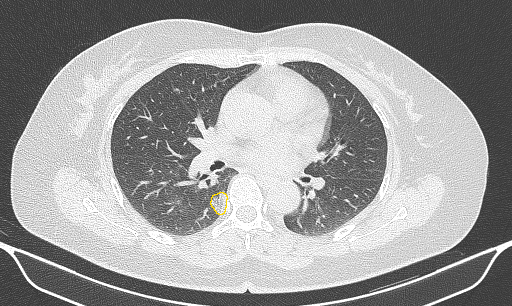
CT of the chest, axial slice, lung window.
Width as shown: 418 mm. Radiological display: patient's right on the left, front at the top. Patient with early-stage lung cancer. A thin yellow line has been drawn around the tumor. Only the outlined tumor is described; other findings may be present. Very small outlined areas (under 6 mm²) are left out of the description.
{"findings": "There is a solid nodule in the mid right lung, toward the back, measuring about 17 x 13 mm on this slice.", "impression": "This is the known early-stage lung cancer."}